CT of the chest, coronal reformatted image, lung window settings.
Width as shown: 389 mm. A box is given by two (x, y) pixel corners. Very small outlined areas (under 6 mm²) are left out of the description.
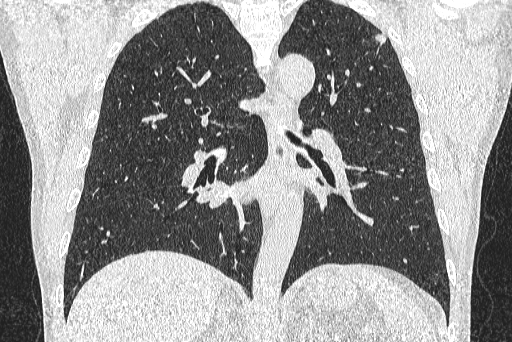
- Findings: This plane shows a solid nodule in the upper left lung, about 11 by 9 mm.
- Position: (375, 32)-(385, 45).
- Impression: Suspicious for primary lung cancer.